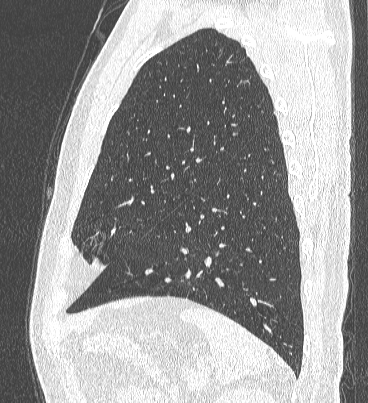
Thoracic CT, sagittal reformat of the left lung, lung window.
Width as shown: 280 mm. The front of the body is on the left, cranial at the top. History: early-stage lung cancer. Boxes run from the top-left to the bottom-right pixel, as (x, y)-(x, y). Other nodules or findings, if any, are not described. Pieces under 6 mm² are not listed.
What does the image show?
The outlined tumor is cut in two separate parts on this plane. The tumor lies in the lower left lung, surrounded by aerated lung. Part 1 measures about 6 by 5 mm. Part 2 measures about 5 by 4 mm. This plane passes near the tumor's edge.
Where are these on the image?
Part 1. Location on the image: (186, 271)-(190, 278). Part 2. Location on the image: (198, 271)-(202, 274).